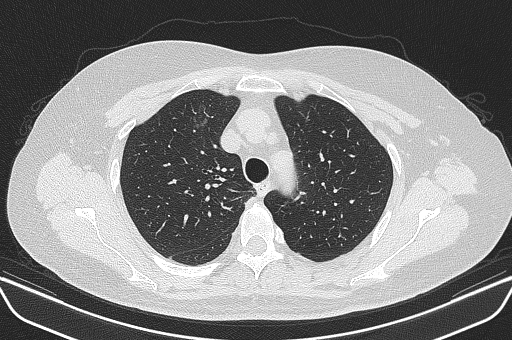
CT of the lungs, axial slice, lung window (level -500, width 1400 HU).
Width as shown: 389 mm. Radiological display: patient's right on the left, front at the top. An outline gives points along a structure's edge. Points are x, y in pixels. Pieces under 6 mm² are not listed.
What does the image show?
Nodule in the upper right lung, surrounded by aerated lung, anteriorly, about 16 by 15 mm in this plane. Concerning for primary lung cancer.
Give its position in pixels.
Its edge follows (198, 110) (202, 111) (202, 114) (206, 116) (207, 121) (204, 126) (197, 129) (192, 128) (187, 122) (187, 120) (189, 118) (191, 119) (193, 117) (196, 117) (200, 121) (201, 116) (197, 114).